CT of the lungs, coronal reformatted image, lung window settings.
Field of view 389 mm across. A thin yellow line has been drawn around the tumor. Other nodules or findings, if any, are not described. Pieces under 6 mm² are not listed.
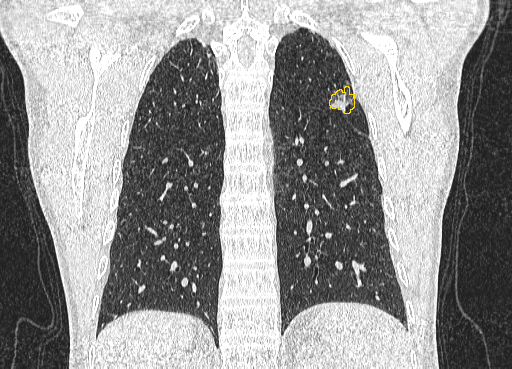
Description: A nodule is seen in the left lung, surrounded by aerated lung; it measures about 2.0 x 1.8 cm here.
Summary: Primary lung cancer should be considered.